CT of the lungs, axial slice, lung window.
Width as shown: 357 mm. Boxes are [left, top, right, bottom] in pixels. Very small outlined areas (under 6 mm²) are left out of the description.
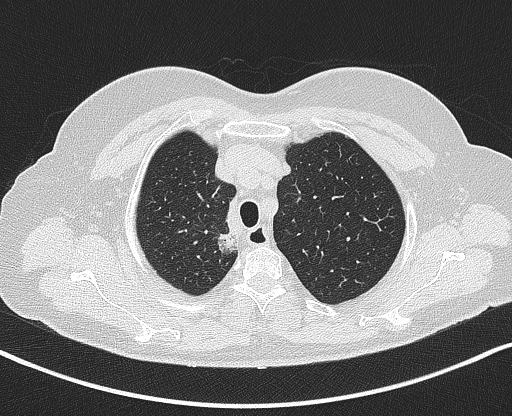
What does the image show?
A solid lesion is seen in the upper right lung; it measures about 2.6 x 1.9 cm here. Primary lung cancer should be considered.
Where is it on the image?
Position: [216, 218, 243, 254].